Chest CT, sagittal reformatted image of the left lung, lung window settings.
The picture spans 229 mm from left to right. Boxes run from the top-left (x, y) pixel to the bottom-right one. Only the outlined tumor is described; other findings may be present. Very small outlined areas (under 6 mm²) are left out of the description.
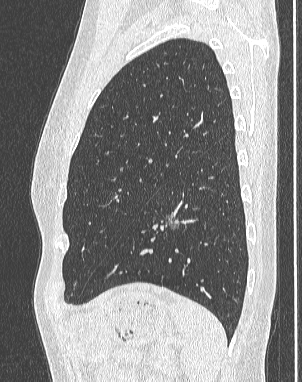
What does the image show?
A nodule is seen within the lower left lung, with aerated lung around it; it measures about 17 x 14 mm here. Suspicious for primary lung cancer.
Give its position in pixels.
Location on the image: (164, 211) to (180, 231).